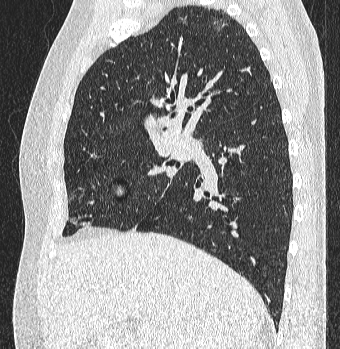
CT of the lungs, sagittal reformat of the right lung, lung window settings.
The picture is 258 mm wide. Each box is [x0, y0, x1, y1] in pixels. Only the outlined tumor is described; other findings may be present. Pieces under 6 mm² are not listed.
Findings: Nodule in the upper right lung, surrounded by aerated lung, about 15 by 13 mm in this plane. Its bounding box is [213, 16, 228, 33].
Conclusion: Suspicious for primary lung cancer.